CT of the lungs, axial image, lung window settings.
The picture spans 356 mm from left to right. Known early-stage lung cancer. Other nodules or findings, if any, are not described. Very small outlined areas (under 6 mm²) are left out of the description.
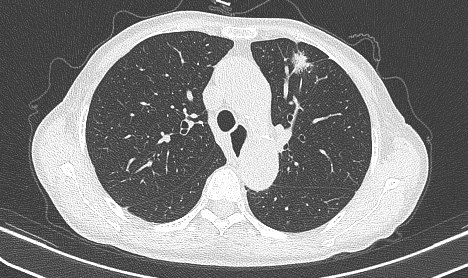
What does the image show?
Nodule in the left lung, surrounded by aerated lung, toward the front, about 19 x 17 mm in this plane. This is the known early-stage lung cancer.